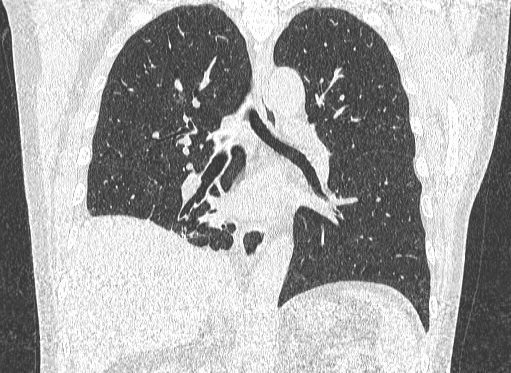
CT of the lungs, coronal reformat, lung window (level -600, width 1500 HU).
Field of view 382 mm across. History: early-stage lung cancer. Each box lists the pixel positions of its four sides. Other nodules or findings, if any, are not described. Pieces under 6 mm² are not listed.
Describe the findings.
There is a nodule in the right lung, surrounded by aerated lung, measuring about 11 x 5 mm on this plane. Only the margin of the tumor lies in this plane.
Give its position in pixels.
Location on the image: left=176, top=92, right=182, bottom=105.